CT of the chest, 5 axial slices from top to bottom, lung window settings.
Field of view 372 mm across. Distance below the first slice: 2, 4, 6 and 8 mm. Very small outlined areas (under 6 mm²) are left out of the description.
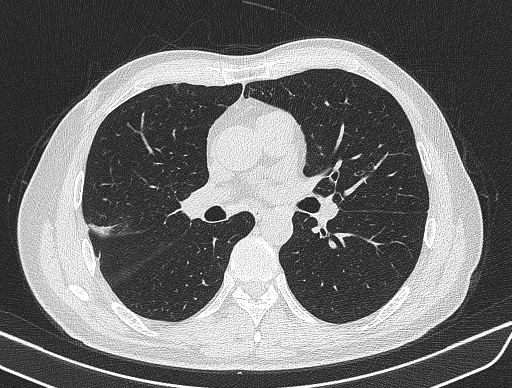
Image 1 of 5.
A nodule is seen in the mid right lung, surrounded by aerated lung; it measures about 18 x 9 mm here.
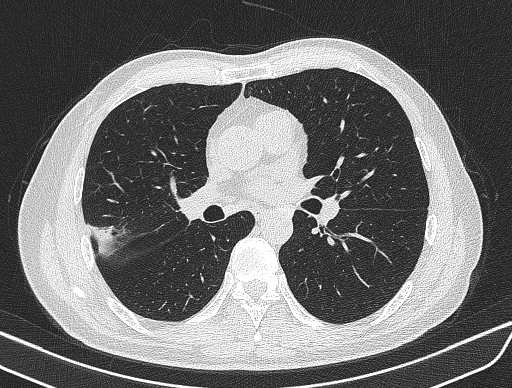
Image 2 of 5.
This slice shows a nodule in the mid right lung, about 2.4 x 1.8 cm.
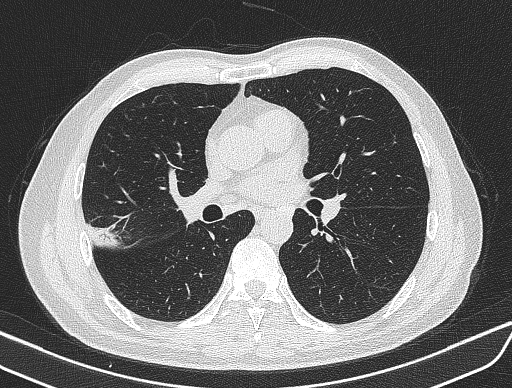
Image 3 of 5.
The nodule measures about 26 by 20 mm here.
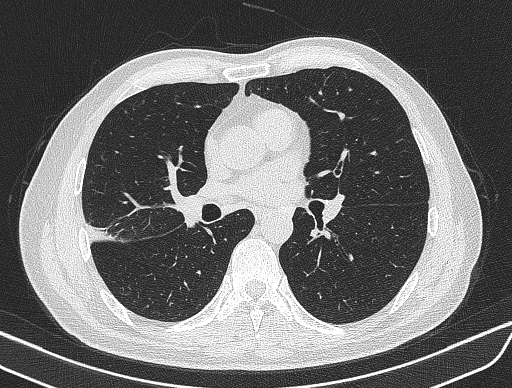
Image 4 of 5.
It measures about 2.4 x 1.4 cm on this slice.
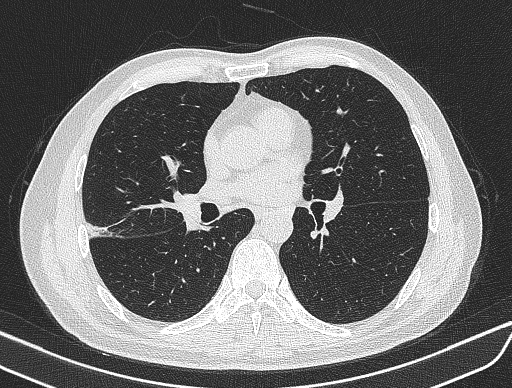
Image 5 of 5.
This slice shows a nodule in the mid right lung, about 20 by 10 mm.
IMPRESSION: Nodule measuring 26 x 20 mm on its widest slice and 12 mm from top to bottom, volume about 1.9 mL. Primary lung cancer should be considered.